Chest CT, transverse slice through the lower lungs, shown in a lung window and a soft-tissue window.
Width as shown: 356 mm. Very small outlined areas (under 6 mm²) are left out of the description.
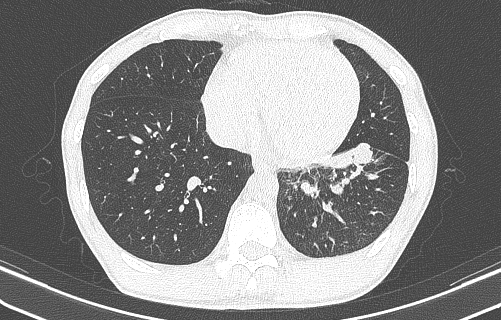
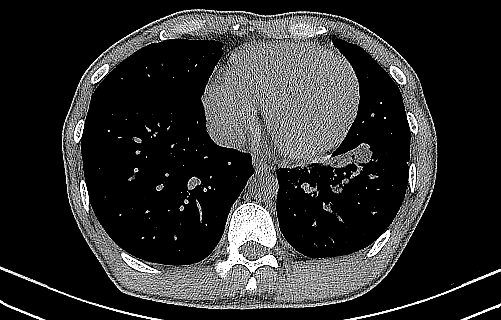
Findings: There is a solid mass in the lower left lung, measuring about 3.1 x 1.8 cm on this slice.
Impression: Primary lung cancer should be considered.